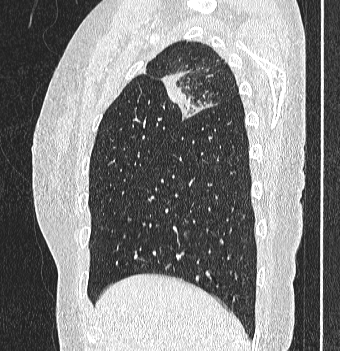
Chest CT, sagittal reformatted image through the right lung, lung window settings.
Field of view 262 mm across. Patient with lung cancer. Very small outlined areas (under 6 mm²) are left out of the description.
This plane shows a mass within the right lung, with aerated lung around it, about 3.3 x 1.8 cm. Only the margin of the tumor lies in this plane.